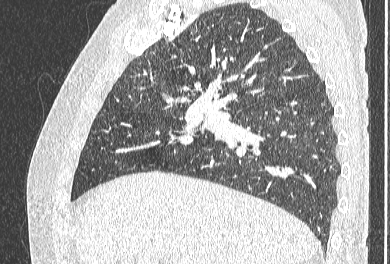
Chest CT, sagittal reconstruction of the right lung, lung window.
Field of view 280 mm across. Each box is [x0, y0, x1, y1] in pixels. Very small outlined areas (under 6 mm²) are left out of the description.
Findings: Two separate areas of tumor are outlined on this plane. The tumor lies in the mid right lung. Part 1 measures about 6 by 6 mm. Part 2 measures about 9 by 5 mm. Only the margin of the tumor lies in this plane. Part 1. It lies within [185, 129, 192, 135]. Part 2. It lies within [171, 139, 182, 144].